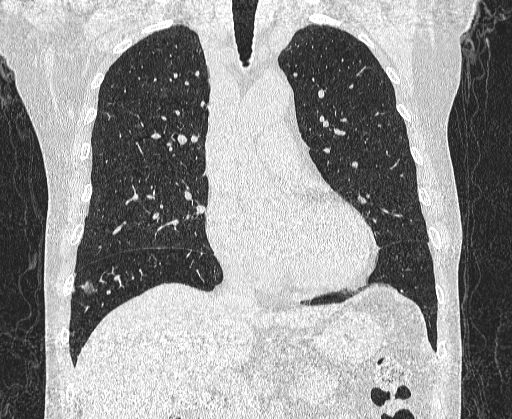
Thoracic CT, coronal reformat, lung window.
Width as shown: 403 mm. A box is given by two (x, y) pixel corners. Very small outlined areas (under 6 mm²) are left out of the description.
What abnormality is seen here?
This plane shows a nodule within the lower right lung, with aerated lung around it, about 14 by 10 mm. Suspicious for primary lung cancer.
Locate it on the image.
It lies within (80, 281)-(95, 292).